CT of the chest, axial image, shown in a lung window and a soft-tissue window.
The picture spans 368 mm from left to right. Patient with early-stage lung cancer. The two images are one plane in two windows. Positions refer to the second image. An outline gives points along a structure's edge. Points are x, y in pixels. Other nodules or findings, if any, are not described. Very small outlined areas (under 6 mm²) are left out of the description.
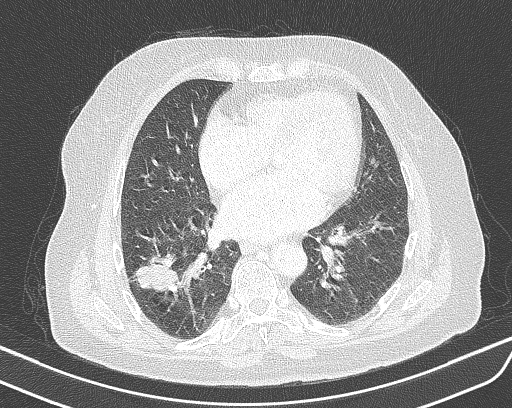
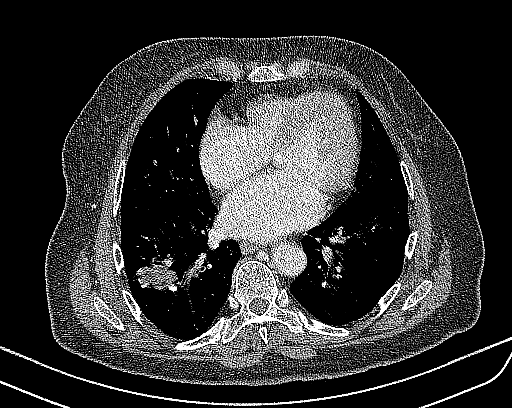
- Findings: Solid mass within the right lung, with aerated lung around it, toward the back, about 3.2 x 3.0 cm in this plane.
- Position: Its edge follows 166,255 170,257 170,263 167,266 176,276 175,280 172,280 169,277 168,279 173,282 172,285 176,290 174,292 152,292 149,289 142,288 137,276 138,269 144,267 146,261 151,258 160,258 163,263.
- Impression: This is the known early-stage lung cancer.